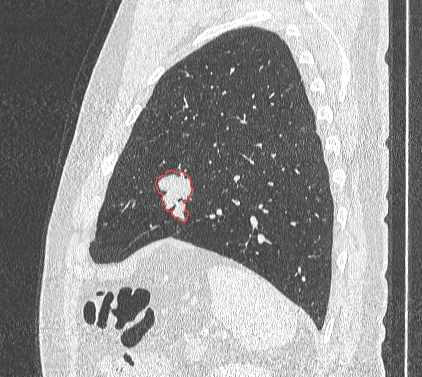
CT of the chest, sagittal reconstruction through the left lung, lung window.
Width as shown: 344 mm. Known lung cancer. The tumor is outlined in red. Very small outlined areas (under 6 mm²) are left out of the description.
{"findings": "There is a solid mass within the left lung, with aerated lung around it, measuring about 4.3 x 2.8 cm on this plane.", "impression": "In keeping with the known lung cancer."}